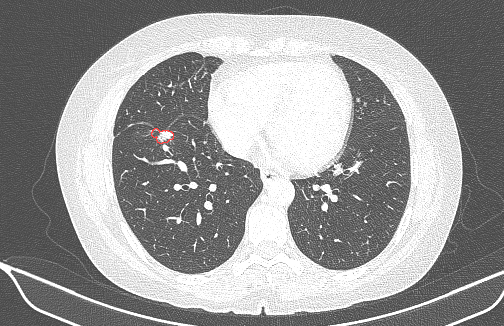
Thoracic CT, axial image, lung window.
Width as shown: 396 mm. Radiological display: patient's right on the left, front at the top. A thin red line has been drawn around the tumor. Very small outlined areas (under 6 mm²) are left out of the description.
On this image: A nodule is seen within the lower right lung, with aerated lung around it; it measures about 1.7 x 1.0 cm here. This slice lies near the upper end of the tumor.